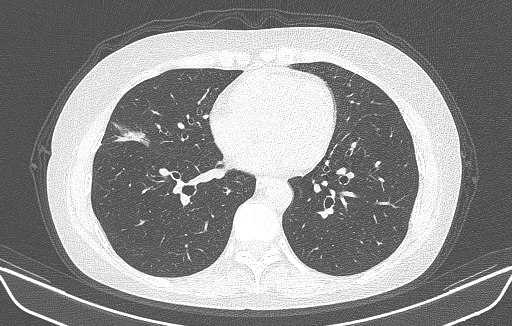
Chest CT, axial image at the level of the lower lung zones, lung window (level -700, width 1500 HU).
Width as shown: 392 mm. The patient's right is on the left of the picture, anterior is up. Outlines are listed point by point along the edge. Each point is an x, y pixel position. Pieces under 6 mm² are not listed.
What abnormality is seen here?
This slice shows a nodule within the lower right lung, with aerated lung around it, about 28 x 12 mm. Primary lung cancer should be considered.
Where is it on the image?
Outline: 134,130 138,130 145,134 149,140 148,143 143,145 140,141 135,142 132,140 131,141 124,140 121,143 113,141 114,137 118,138 120,134 130,131 132,132.